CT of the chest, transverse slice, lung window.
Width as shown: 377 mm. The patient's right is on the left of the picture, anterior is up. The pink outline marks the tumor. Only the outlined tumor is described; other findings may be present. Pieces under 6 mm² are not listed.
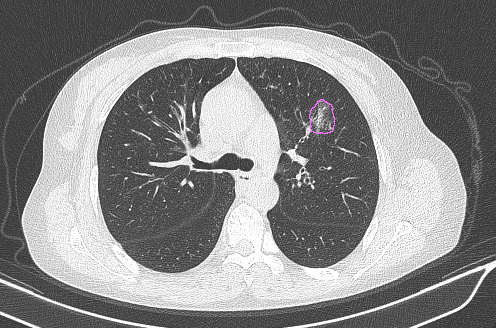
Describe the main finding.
Nodule within the left lung, with aerated lung around it, toward the front, about 2.5 x 1.8 cm in this plane. Concerning for primary lung cancer.